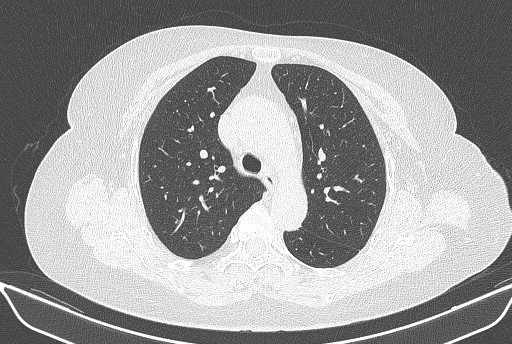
Chest CT, transverse slice, lung window.
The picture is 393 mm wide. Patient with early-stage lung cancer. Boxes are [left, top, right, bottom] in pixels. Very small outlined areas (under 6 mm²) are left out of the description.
There is a nodule in the upper right lung, surrounded by aerated lung, posteriorly, measuring about 11 by 8 mm on this slice. Location on the image: [174, 216, 185, 227]. In keeping with the known early-stage lung cancer.